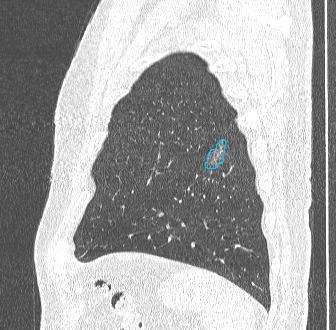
Thoracic CT, sagittal reformat of the left lung, lung window settings.
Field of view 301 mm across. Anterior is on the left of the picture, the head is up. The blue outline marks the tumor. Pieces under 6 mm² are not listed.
FINDINGS: Nodule in the mid left lung, surrounded by aerated lung, posteriorly, about 2.8 x 1.4 cm in this plane.
Summary: Primary lung cancer should be considered.